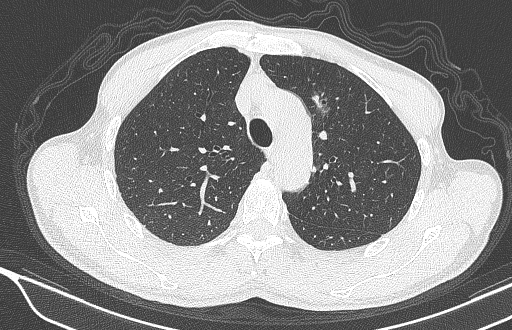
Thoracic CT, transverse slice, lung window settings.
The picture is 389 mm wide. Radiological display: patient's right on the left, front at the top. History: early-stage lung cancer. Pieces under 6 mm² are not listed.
A nodule is seen in the upper left lung, surrounded by aerated lung, toward the front; it measures about 2.1 x 1.2 cm here. In keeping with the known early-stage lung cancer.